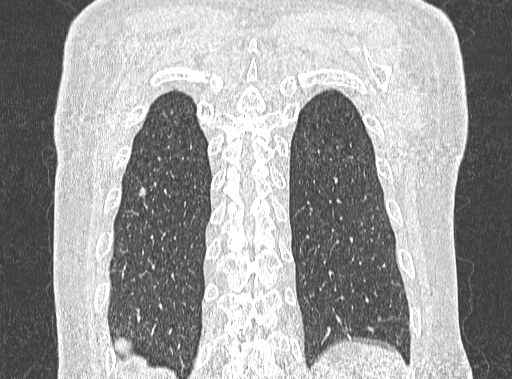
CT of the lungs, coronal reformat, lung window.
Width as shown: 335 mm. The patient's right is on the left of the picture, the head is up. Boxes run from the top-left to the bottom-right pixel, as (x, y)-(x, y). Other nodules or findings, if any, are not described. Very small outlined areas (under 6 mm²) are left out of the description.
- Findings: This plane shows a nodule in the mid right lung, surrounded by aerated lung, about 6 by 5 mm. Only the margin of the tumor lies in this plane.
- Position: (142, 188)-(147, 196).